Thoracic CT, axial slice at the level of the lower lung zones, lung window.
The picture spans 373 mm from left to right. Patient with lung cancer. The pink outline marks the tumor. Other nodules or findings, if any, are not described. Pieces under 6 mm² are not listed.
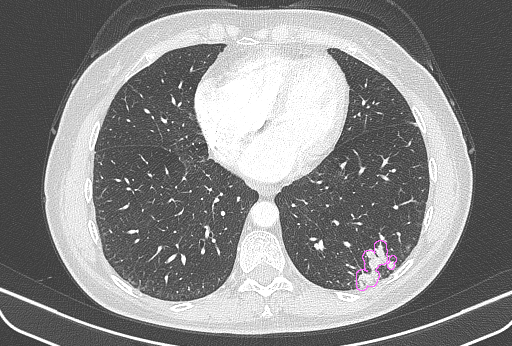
Two separate areas of tumor are outlined on this slice. The tumor lies within the lower left lung, posteriorly. Part 1 measures about 39 x 17 mm. Part 2 measures about 10 by 5 mm. In keeping with the known lung cancer.